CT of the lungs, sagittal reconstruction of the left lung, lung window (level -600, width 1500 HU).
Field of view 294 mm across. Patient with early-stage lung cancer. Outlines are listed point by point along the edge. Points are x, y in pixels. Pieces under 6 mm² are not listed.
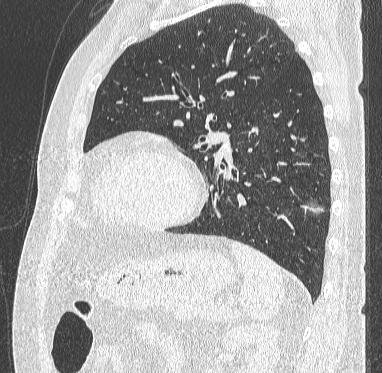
This plane shows a nodule in the lower left lung, surrounded by aerated lung, posteriorly, about 18 x 14 mm. Outline: 306,198 317,198 318,199 318,203 321,204 323,208 320,213 320,216 310,216 309,212 305,211 304,200. In keeping with the known early-stage lung cancer.